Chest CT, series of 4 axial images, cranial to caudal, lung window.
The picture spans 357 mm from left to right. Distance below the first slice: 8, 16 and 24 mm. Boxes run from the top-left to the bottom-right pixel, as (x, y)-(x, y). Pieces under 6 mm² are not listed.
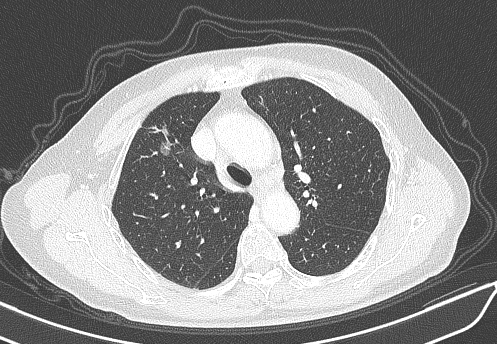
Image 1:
Lesion within the right lung, with aerated lung around it, toward the front, about 26 by 20 mm in this plane. It lies within (150, 125)-(174, 156).
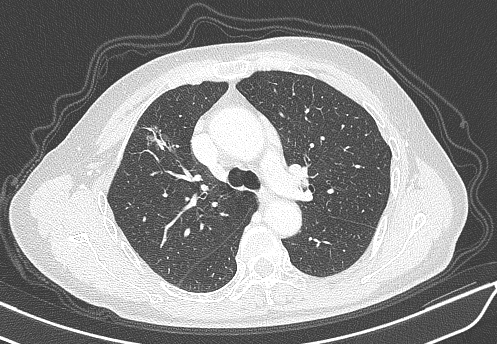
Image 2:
The lesion measures about 2.6 x 1.9 cm here. Its bounding box is (142, 126)-(175, 152).
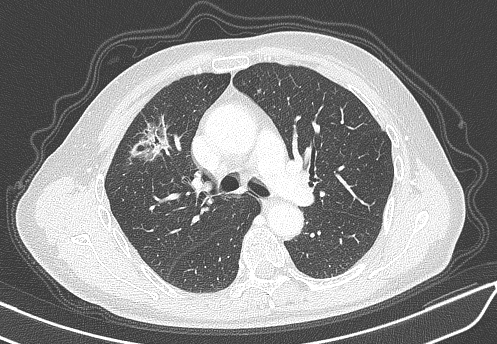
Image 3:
Mass in the mid right lung, surrounded by aerated lung, about 35 by 30 mm in this plane. Its bounding box is (128, 121)-(172, 164).
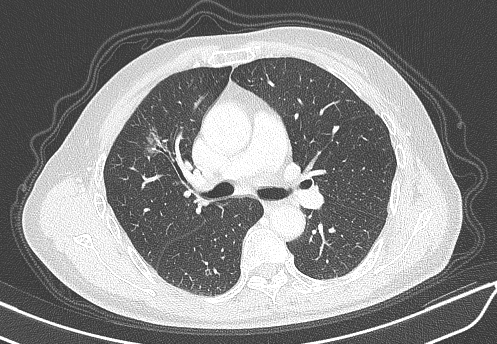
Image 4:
At this level it is about 26 x 16 mm. Position: (144, 124)-(166, 159).
Impression: Mass measuring 35 x 30 mm on its widest slice and 34 mm from top to bottom, volume about 11 mL. Primary lung cancer should be considered.